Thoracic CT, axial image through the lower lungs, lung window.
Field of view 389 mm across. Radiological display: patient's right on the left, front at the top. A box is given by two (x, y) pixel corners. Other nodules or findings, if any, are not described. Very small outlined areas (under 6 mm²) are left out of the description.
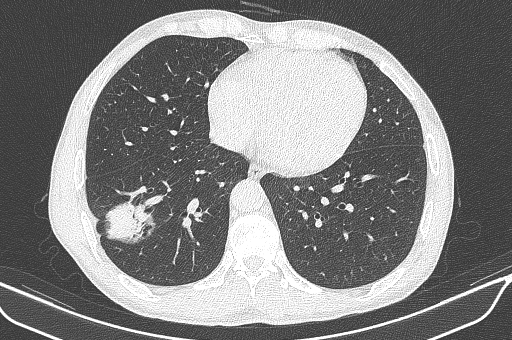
This slice shows a solid mass within the lower right lung, with aerated lung around it, posteriorly, about 41 x 32 mm. It lies within (103, 202)-(155, 242). Concerning for primary lung cancer.